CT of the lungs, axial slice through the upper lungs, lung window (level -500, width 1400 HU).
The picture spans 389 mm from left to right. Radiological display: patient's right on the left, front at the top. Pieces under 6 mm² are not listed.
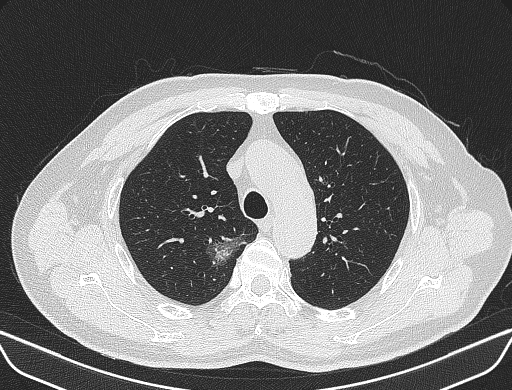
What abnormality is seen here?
There is a nodule in the upper right lung, measuring about 29 x 20 mm on this slice. Concerning for primary lung cancer.